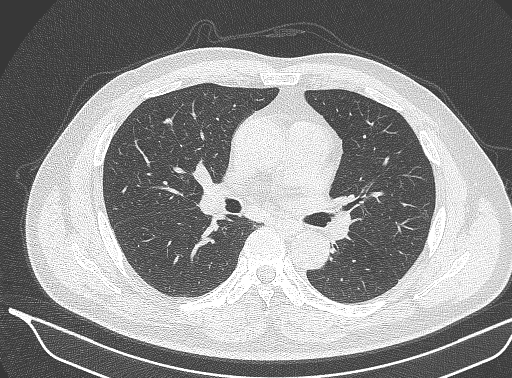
CT of the lungs, axial image, lung window.
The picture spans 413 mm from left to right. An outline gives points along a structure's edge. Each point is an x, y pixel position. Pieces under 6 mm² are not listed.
A nodule is seen within the mid left lung, with aerated lung around it; it measures about 10 x 9 mm here. Outline: (425, 209) (427, 209) (429, 211) (429, 214) (427, 218) (424, 219) (418, 213) (418, 211) (419, 210) (423, 211). Concerning for primary lung cancer.